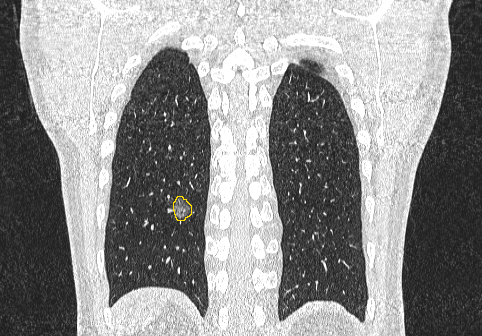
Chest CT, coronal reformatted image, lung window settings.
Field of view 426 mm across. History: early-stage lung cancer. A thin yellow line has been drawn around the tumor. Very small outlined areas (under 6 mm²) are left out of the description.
A nodule is seen within the lower right lung, with aerated lung around it; it measures about 21 by 15 mm here. This is the known early-stage lung cancer.